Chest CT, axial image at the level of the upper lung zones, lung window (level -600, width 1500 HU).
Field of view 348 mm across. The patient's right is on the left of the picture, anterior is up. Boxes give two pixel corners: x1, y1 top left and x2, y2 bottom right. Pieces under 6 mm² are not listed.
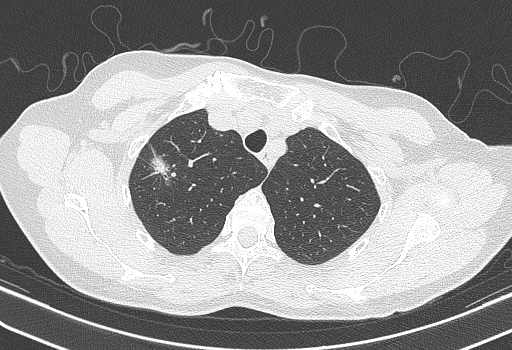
Nodule within the upper right lung, with aerated lung around it, about 2.6 x 1.9 cm in this plane. Position: x1=146 y1=152 x2=180 y2=185. Suspicious for primary lung cancer.